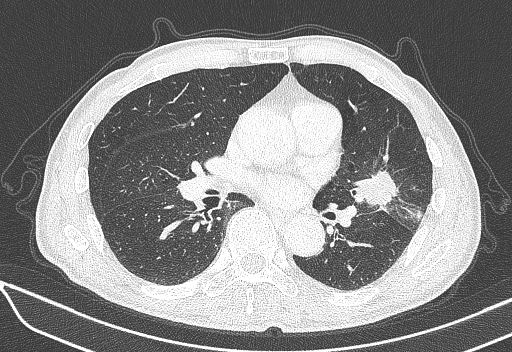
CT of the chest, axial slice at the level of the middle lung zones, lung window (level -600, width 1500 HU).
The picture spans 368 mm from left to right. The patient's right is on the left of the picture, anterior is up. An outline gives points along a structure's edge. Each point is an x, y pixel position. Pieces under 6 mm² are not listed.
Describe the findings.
Lesion within the mid left lung, with aerated lung around it, about 30 by 28 mm in this plane. Concerning for primary lung cancer.
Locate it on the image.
Outline: (383, 171) (389, 173) (395, 185) (395, 192) (391, 198) (385, 203) (384, 206) (381, 204) (376, 207) (372, 207) (370, 206) (366, 199) (361, 200) (357, 198) (355, 185) (358, 182) (363, 182) (367, 176) (371, 177) (373, 174) (375, 173) (380, 174).